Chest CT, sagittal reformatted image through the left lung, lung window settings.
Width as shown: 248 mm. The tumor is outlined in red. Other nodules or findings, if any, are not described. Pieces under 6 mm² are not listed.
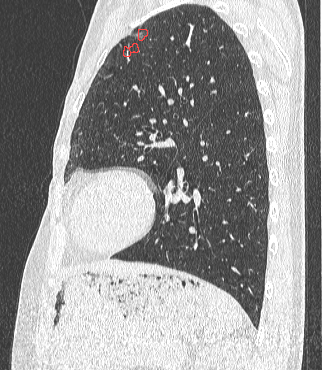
Description: The outlined tumor is cut in two separate parts on this plane. The tumor lies within the upper left lung, with aerated lung around it, anteriorly. Part 1 measures about 12 x 8 mm. Part 2 measures about 9 by 7 mm. Only the margin of the tumor lies in this plane.